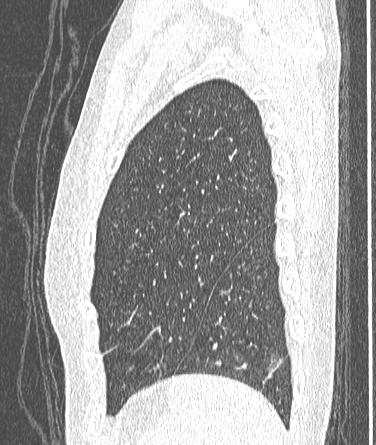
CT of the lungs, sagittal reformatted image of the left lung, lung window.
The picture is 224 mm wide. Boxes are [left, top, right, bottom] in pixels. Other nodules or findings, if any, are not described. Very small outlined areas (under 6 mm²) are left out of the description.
FINDINGS: This plane shows a nodule within the lower left lung, with aerated lung around it, posteriorly, about 1.3 x 1.1 cm. Its bounding box is [265, 356, 281, 375].
Conclusion: Concerning for primary lung cancer.